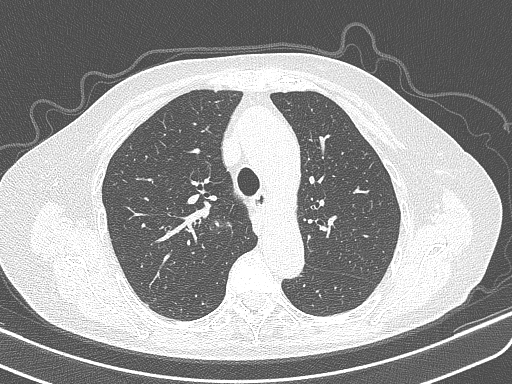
CT of the chest, axial image, lung window (level -700, width 1500 HU).
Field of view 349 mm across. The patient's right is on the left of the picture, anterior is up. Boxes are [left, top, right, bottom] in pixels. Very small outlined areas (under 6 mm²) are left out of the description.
Nodule within the right lung, about 1.5 x 1.4 cm in this plane. Its bounding box is [212, 220, 231, 236]. Primary lung cancer should be considered.